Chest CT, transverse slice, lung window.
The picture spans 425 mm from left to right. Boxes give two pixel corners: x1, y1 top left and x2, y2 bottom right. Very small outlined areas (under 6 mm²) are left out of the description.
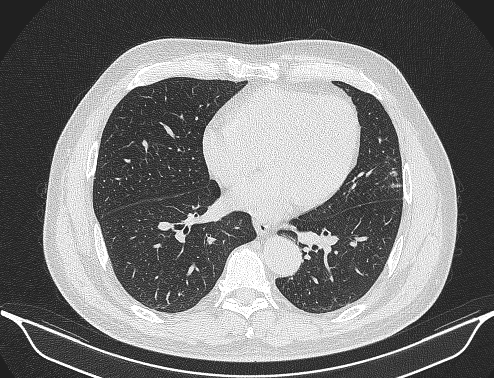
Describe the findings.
Two separate areas of tumor are outlined on this slice. The tumor lies in the left lung, surrounded by aerated lung. Part 1 measures about 13 by 9 mm. Part 2 measures about 9 x 6 mm. This slice lies near the lower end of the tumor.
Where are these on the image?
Part 1. Its bounding box is x1=387 y1=165 x2=398 y2=177. Part 2. Position: x1=386 y1=155 x2=395 y2=162.